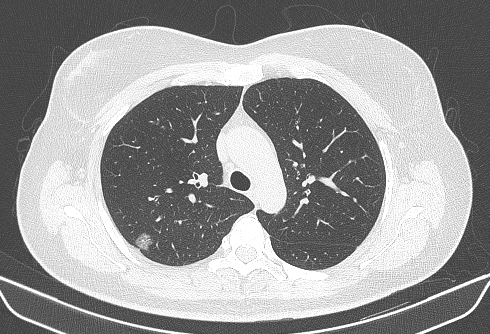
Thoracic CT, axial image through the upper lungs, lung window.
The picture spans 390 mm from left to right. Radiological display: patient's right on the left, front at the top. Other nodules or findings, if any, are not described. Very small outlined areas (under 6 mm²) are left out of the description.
A nodule is seen within the upper right lung, with aerated lung around it, posteriorly; it measures about 15 x 14 mm here. Suspicious for primary lung cancer.